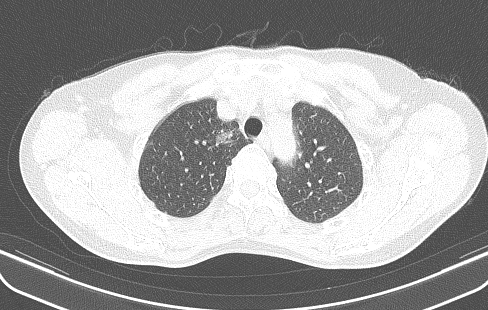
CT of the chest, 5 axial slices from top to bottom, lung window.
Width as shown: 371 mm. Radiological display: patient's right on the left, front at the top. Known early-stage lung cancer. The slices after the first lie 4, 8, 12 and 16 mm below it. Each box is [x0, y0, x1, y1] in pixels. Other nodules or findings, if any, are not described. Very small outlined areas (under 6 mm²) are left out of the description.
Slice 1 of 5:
This slice shows a nodule in the upper right lung, about 16 x 16 mm. It lies within [214, 129, 231, 146].
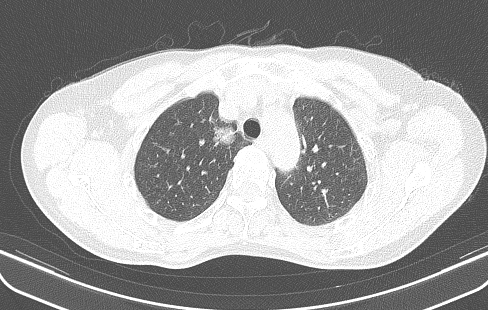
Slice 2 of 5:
Nodule in the upper right lung, about 2.0 x 2.0 cm in this plane. It lies within [212, 125, 235, 147].
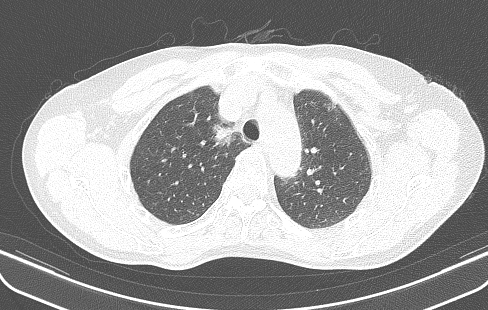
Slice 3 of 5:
At this level it is about 20 x 18 mm. Location on the image: [212, 124, 234, 147].
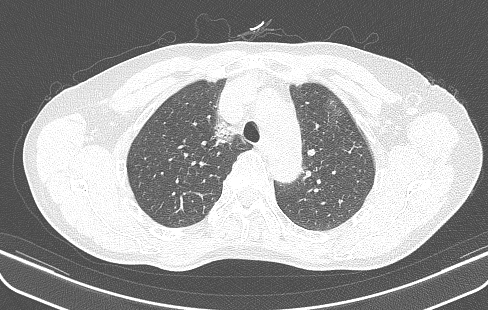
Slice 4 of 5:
The nodule measures about 2.0 x 1.7 cm here. It lies within [214, 121, 235, 144].
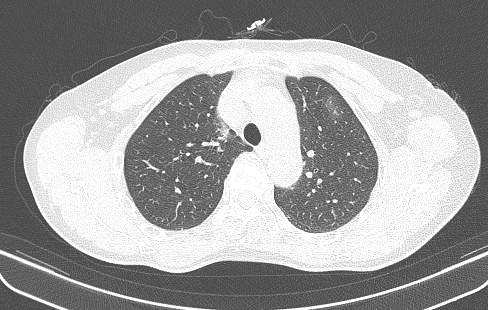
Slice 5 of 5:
The nodule measures about 17 x 13 mm here. Location on the image: [214, 123, 231, 143].
Conclusion: Nodule measuring 2.0 x 2.0 cm on its widest slice and 25 mm from top to bottom, volume about 4 mL. This is the known early-stage lung cancer.